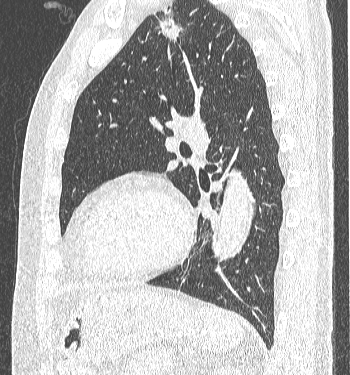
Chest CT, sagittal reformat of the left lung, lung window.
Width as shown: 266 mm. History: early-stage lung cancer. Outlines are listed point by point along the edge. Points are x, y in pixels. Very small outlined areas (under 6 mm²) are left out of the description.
{"findings": "There is a nodule within the upper left lung, with aerated lung around it, measuring about 2.7 x 2.3 cm on this plane.", "position": "163,11 172,11 176,20 179,22 185,22 186,35 183,35 179,39 179,41 173,41 170,44 167,40 160,37 160,34 158,32 158,20 161,19.", "impression": "This is the known early-stage lung cancer."}